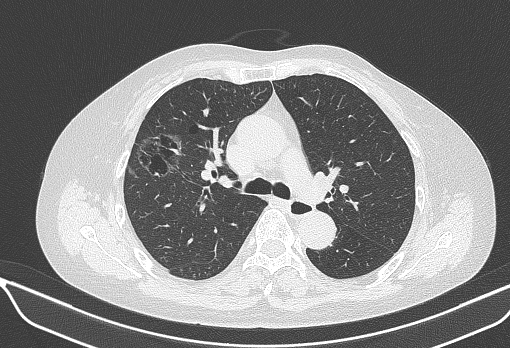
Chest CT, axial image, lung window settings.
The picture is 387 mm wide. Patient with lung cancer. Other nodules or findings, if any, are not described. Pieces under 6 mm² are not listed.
On this image: This slice shows a mass in the right lung, surrounded by aerated lung, about 38 by 35 mm.
Impression: In keeping with the known lung cancer.